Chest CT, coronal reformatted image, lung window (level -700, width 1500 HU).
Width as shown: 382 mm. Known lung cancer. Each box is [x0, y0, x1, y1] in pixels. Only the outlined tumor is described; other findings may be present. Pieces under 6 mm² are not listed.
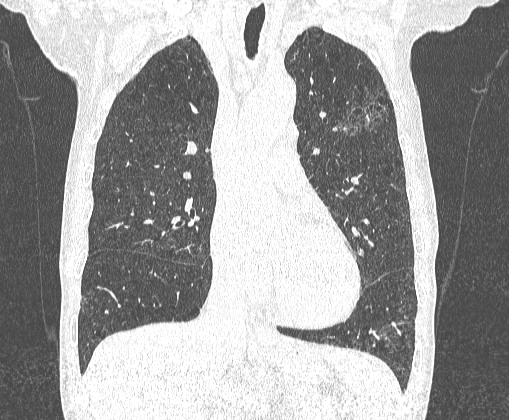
FINDINGS: There is a mass within the left lung, with aerated lung around it, measuring about 4.9 x 2.9 cm on this plane. Position: [337, 95, 393, 139].
Impression: This is the known lung cancer.